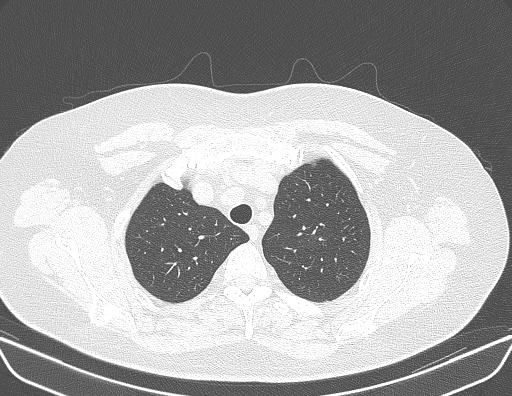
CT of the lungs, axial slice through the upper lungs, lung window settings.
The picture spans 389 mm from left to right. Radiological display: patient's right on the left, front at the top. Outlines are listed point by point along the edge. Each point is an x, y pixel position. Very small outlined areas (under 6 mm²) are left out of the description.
FINDINGS: This slice shows a nodule in the upper left lung, surrounded by aerated lung, about 10 by 6 mm. The tumor is larger on the slices below. Outline: (317, 233) (320, 236) (316, 240) (314, 239) (311, 241) (309, 238) (311, 236) (313, 237).